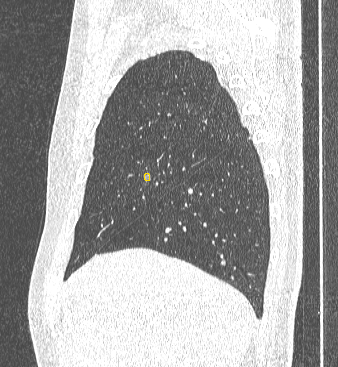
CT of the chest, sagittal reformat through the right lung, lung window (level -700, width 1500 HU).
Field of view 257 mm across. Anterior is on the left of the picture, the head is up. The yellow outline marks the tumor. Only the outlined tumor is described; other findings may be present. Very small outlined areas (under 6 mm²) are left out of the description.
- Findings: There is a nodule within the mid right lung, with aerated lung around it, measuring about 5 x 4 mm on this plane. This plane passes near the tumor's edge.